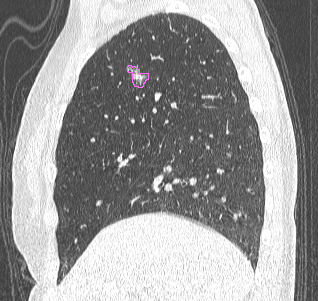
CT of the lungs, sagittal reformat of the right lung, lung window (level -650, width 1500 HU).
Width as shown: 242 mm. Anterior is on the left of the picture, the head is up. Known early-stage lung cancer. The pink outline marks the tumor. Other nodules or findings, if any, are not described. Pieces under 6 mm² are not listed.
{"findings": "Nodule within the upper right lung, with aerated lung around it, about 18 by 13 mm in this plane.", "impression": "In keeping with the known early-stage lung cancer."}